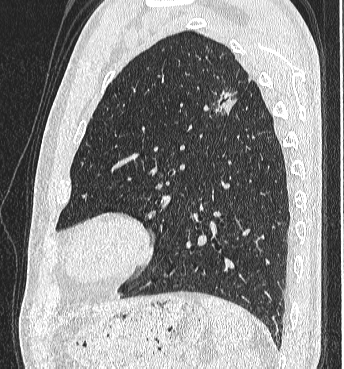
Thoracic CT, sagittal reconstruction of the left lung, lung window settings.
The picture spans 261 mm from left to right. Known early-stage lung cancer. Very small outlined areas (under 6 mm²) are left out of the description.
Nodule within the left lung, with aerated lung around it, toward the back, about 26 by 21 mm in this plane. This is the known early-stage lung cancer.